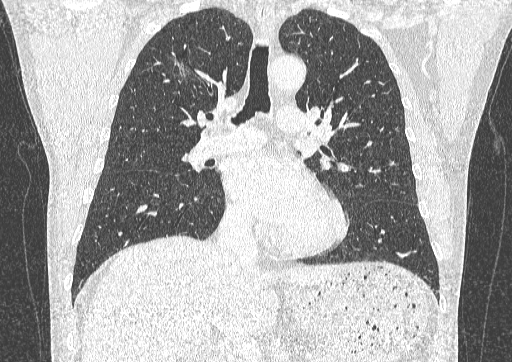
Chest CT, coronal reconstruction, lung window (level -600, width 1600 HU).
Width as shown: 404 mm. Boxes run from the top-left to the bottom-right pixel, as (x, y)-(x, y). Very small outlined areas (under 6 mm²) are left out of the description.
Description: Nodule within the upper right lung, with aerated lung around it, about 2.3 x 1.4 cm in this plane. Location on the image: (168, 56)-(188, 78).
IMPRESSION: Concerning for primary lung cancer.